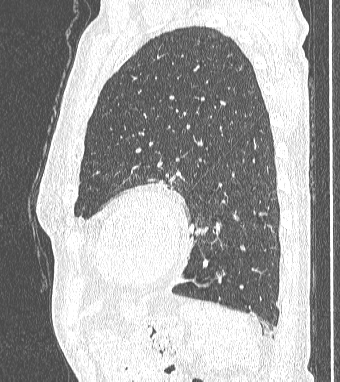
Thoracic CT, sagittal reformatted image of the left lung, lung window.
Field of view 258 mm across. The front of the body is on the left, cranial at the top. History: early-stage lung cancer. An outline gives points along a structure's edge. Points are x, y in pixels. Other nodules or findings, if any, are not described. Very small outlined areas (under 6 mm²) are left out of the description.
Nodule within the mid left lung, with aerated lung around it, about 10 by 7 mm in this plane. This plane passes near the tumor's edge. Its outline runs through 173,172 175,172 177,176 177,181 174,183 173,182 171,183 169,181 169,178.